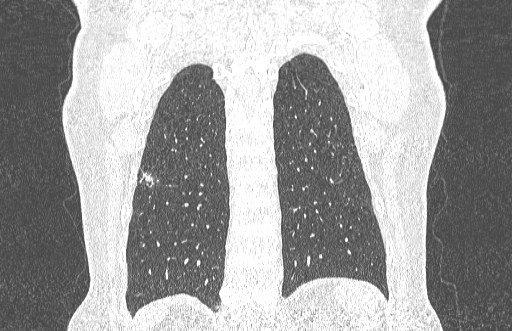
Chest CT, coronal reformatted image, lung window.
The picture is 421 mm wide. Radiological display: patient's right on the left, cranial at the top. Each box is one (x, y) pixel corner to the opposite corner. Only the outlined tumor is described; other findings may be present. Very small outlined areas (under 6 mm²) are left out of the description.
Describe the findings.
There is a nodule in the right lung, surrounded by aerated lung, measuring about 1.4 x 1.3 cm on this plane. Primary lung cancer should be considered.
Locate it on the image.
Location on the image: (141, 171) to (156, 186).